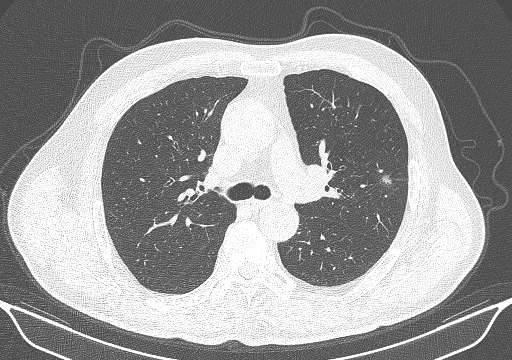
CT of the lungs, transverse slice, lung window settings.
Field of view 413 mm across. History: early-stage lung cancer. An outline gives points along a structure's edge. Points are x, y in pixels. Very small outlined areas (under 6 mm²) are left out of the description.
Nodule in the mid left lung, surrounded by aerated lung, about 12 x 9 mm in this plane. Its outline runs through (381, 175) (386, 175) (391, 180) (390, 185) (388, 184) (386, 186) (388, 184) (387, 183) (382, 184) (380, 183) (380, 182) (382, 183) (383, 182). This is the known early-stage lung cancer.